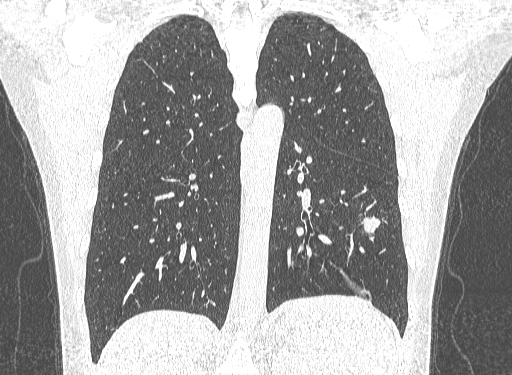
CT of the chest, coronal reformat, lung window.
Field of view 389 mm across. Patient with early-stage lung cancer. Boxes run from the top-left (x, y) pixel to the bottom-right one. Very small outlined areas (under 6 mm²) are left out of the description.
On this image: This plane shows a solid nodule in the left lung, surrounded by aerated lung, about 1.6 x 1.4 cm. Its bounding box is (361, 216) to (381, 232).
Conclusion: This is the known early-stage lung cancer.